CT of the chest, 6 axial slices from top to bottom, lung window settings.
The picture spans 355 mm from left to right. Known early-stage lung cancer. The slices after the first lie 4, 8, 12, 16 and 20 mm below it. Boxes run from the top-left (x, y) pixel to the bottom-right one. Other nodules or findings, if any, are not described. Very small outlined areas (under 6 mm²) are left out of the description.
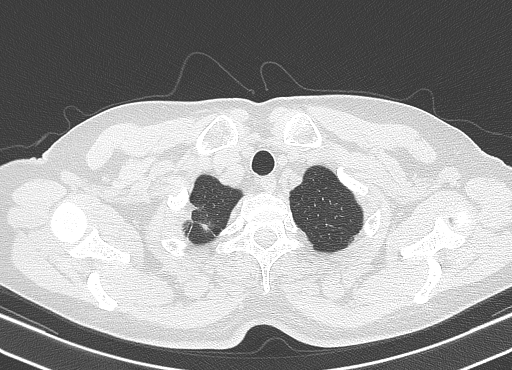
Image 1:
Two separate areas of tumor are outlined on this slice. The tumor lies within the upper right lung, with aerated lung around it. Part 1 measures about 15 x 10 mm. Part 2 measures about 9 by 6 mm. Part 1. Position: (193, 218) to (212, 233). Part 2. Location on the image: (196, 203) to (207, 211).
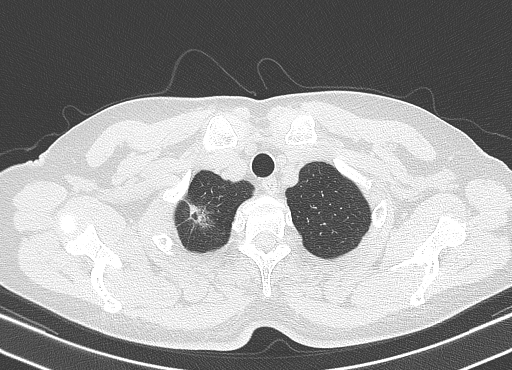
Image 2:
Two separate areas of tumor are outlined on this slice. The tumor lies within the upper right lung, with aerated lung around it. Part 1 measures about 2.2 x 2.1 cm. Part 2 measures about 4 x 4 mm. Part 1. Location on the image: (187, 202) to (215, 229). Part 2. Location on the image: (187, 201) to (190, 204).
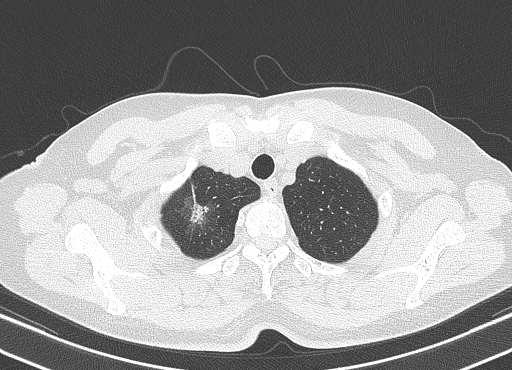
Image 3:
A nodule is seen within the upper right lung, with aerated lung around it; it measures about 26 x 25 mm here.
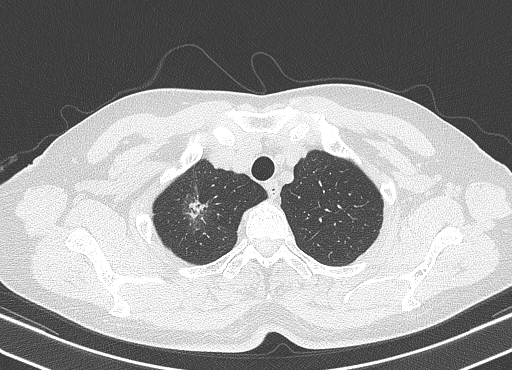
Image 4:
At this level it is about 2.8 x 2.1 cm.
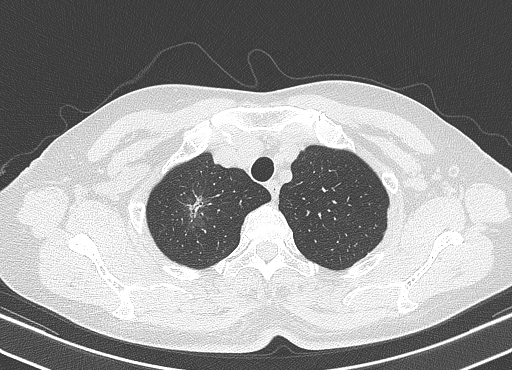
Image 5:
At this level it is about 2.4 x 1.8 cm.
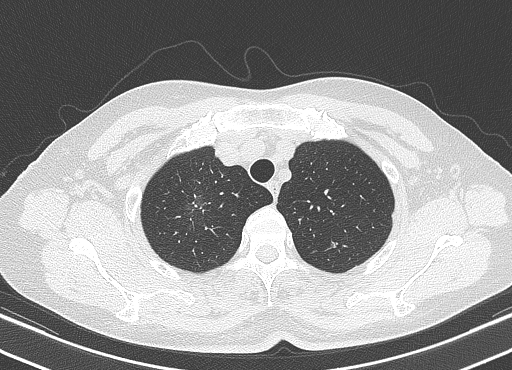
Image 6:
At this level it is about 1.4 x 1.2 cm. The tumor is larger on the slices above. Location on the image: (189, 196) to (204, 214).
IMPRESSION: Nodule measuring 28 x 26 mm on its widest slice and 28 mm from top to bottom, volume about 5.8 mL. In keeping with the known early-stage lung cancer.